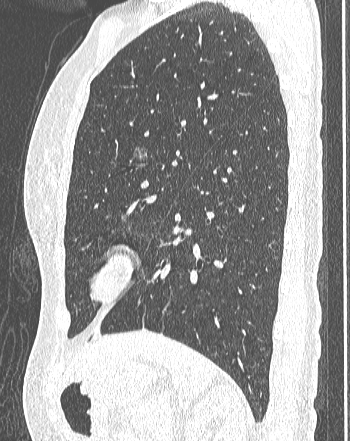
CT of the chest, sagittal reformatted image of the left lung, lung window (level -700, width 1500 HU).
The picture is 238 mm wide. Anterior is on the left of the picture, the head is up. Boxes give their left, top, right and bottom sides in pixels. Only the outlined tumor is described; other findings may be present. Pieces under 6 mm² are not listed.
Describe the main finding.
There is a nodule in the mid left lung, surrounded by aerated lung, measuring about 1.3 x 1.1 cm on this plane. Primary lung cancer should be considered.
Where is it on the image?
Position: left=134, top=144, right=149, bottom=161.